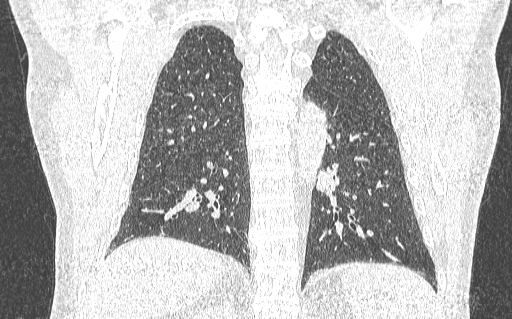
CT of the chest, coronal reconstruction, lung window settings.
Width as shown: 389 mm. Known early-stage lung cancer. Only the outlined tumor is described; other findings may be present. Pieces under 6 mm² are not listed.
This plane shows a solid nodule in the left lung, about 26 x 19 mm. In keeping with the known early-stage lung cancer.